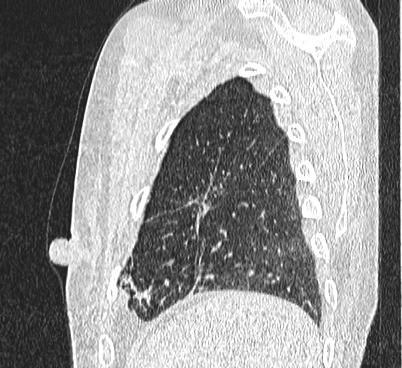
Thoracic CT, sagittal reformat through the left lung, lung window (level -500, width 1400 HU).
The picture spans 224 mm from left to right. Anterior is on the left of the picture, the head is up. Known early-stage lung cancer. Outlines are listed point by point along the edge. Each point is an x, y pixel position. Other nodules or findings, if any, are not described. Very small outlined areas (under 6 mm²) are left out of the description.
Findings: The outlined tumor is cut in two separate parts on this plane. The tumor lies in the lower left lung, surrounded by aerated lung. Part 1 measures about 19 x 9 mm. Part 2 measures about 11 x 9 mm. Part 1. Its edge follows (197, 201) (200, 201) (201, 205) (208, 201) (211, 203) (211, 207) (200, 219) (201, 229) (197, 233) (193, 229) (193, 216) (197, 211). Part 2. Outline: (214, 185) (226, 187) (226, 191) (219, 192) (217, 200) (214, 200) (214, 193) (209, 193).
IMPRESSION: This is the known early-stage lung cancer.